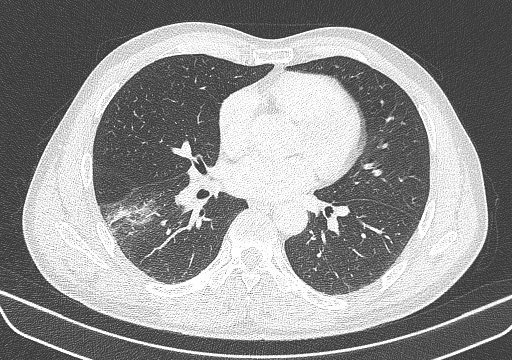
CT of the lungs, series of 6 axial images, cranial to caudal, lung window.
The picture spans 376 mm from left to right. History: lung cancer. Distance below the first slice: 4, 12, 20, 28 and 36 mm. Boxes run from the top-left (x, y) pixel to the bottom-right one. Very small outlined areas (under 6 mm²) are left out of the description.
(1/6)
A lesion is seen within the mid right lung, with aerated lung around it; it measures about 30 x 19 mm here. This slice lies near the upper end of the tumor. It lies within (117, 207) to (155, 232).
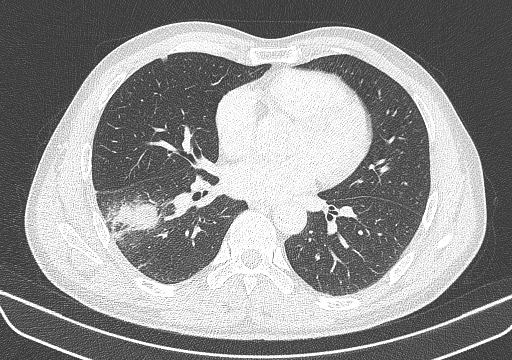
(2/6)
Mass within the right lung, about 35 x 25 mm in this plane. Its bounding box is (114, 200) to (159, 233).
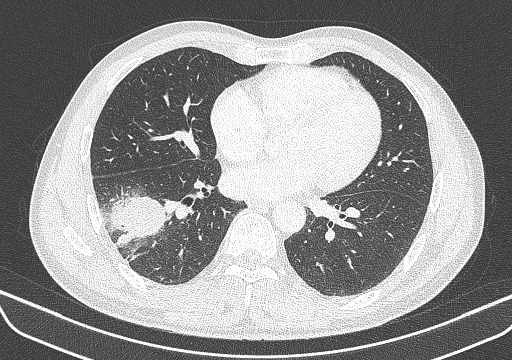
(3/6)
It measures about 44 by 32 mm on this slice. It lies within (109, 198) to (168, 239).
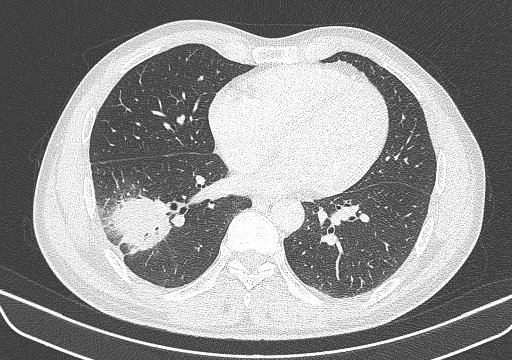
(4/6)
It measures about 46 x 43 mm on this slice. Its bounding box is (111, 195) to (171, 251).
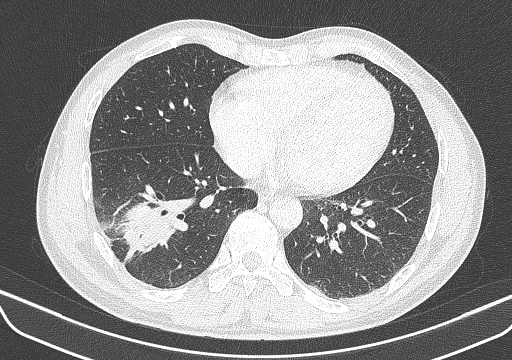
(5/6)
Solid mass within the lower right lung, toward the back, about 4.1 x 3.6 cm in this plane. Position: (120, 204) to (173, 251).
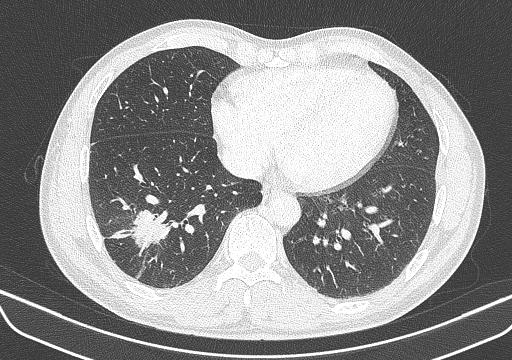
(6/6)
A lesion is seen in the lower right lung, surrounded by aerated lung, toward the back; it measures about 2.8 x 2.6 cm here. This slice lies near the lower end of the tumor. It lies within (133, 211) to (168, 245).
IMPRESSION: Solid mass measuring 4.6 x 4.3 cm on its widest slice and 44 mm from top to bottom, volume about 36 mL. This is the known lung cancer.